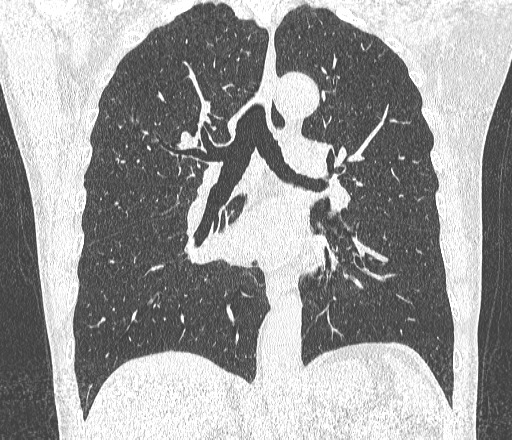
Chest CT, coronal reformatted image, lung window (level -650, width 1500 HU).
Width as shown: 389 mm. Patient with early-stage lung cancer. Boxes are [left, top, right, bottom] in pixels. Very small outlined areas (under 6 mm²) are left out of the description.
- Findings: This plane shows a nodule in the upper right lung, surrounded by aerated lung, about 1.5 x 1.2 cm.
- Position: [125, 112, 140, 131].
- Impression: This is the known early-stage lung cancer.